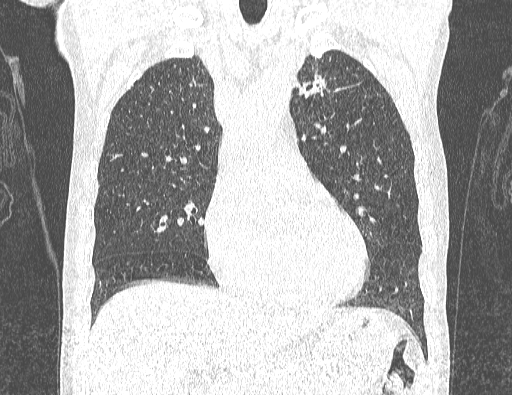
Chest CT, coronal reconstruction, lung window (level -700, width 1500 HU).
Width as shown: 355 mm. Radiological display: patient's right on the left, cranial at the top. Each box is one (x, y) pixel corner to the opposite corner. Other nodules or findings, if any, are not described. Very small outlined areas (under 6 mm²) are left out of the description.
- Findings: A nodule is seen within the upper left lung, with aerated lung around it; it measures about 22 by 15 mm here.
- Position: (298, 74) to (328, 96).
- Impression: Suspicious for primary lung cancer.